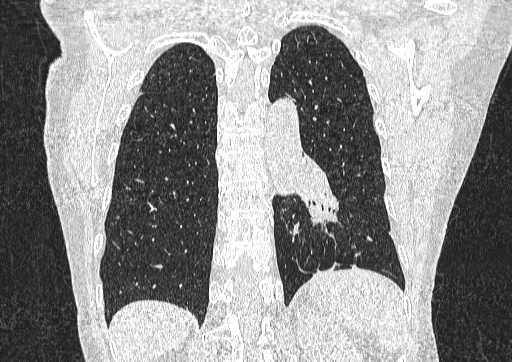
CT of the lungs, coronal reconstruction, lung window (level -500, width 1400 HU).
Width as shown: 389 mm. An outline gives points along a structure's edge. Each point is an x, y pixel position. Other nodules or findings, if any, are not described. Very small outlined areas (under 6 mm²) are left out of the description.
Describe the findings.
Solid mass in the left lung, about 54 by 28 mm in this plane. Concerning for primary lung cancer.
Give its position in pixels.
Outline: (305, 162) (318, 163) (326, 174) (325, 179) (330, 184) (331, 192) (338, 203) (338, 208) (335, 211) (335, 225) (317, 224) (314, 220) (311, 221) (311, 216) (308, 215) (309, 209) (306, 203) (303, 200) (300, 203) (302, 196) (296, 189) (296, 183) (298, 181) (299, 171).